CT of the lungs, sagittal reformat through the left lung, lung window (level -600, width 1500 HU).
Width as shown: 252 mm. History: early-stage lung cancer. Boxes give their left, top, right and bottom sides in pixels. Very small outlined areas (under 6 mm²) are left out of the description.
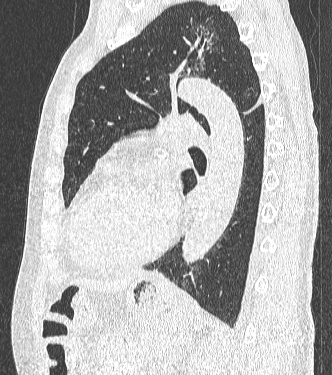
{"findings": "Mass within the upper left lung, with aerated lung around it, about 4.7 x 3.8 cm in this plane.", "position": "left=185, top=12, right=228, bottom=71.", "impression": "In keeping with the known early-stage lung cancer."}